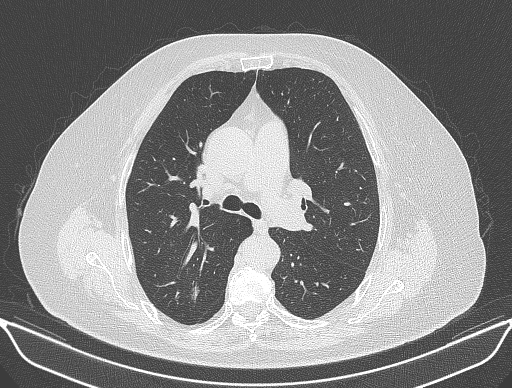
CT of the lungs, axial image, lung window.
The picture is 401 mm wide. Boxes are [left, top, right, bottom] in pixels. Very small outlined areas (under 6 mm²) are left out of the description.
Findings: This slice shows a nodule within the mid right lung, with aerated lung around it, toward the back, about 1.5 x 1.0 cm. Location on the image: [187, 285, 199, 303].
Conclusion: Primary lung cancer should be considered.